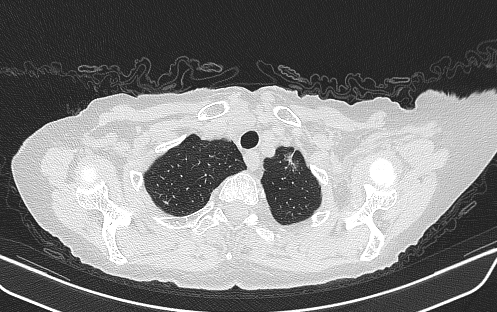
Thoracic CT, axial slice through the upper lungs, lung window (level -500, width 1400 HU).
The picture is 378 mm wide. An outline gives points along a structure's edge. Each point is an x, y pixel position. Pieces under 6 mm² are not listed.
A nodule is seen in the upper left lung, surrounded by aerated lung; it measures about 1.8 x 1.2 cm here. Its outline runs through (288, 152) (291, 153) (292, 155) (291, 161) (292, 162) (297, 161) (299, 163) (297, 167) (298, 172) (296, 174) (290, 172) (285, 168) (287, 165) (284, 164) (285, 157) (283, 155). Concerning for primary lung cancer.